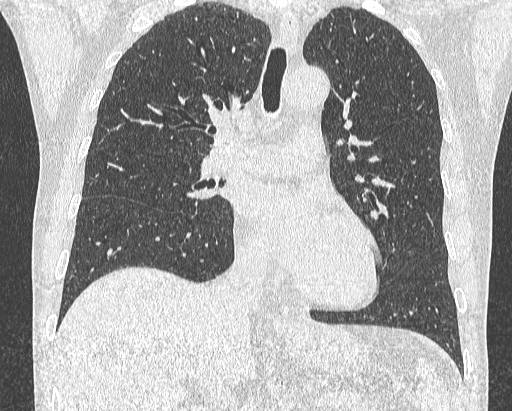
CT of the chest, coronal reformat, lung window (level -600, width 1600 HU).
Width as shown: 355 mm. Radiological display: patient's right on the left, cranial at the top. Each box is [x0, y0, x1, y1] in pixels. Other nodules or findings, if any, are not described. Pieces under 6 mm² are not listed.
On this image: A nodule is seen in the mid left lung, surrounded by aerated lung; it measures about 8 x 6 mm here. This plane passes near the tumor's edge. Position: [376, 147, 383, 158].